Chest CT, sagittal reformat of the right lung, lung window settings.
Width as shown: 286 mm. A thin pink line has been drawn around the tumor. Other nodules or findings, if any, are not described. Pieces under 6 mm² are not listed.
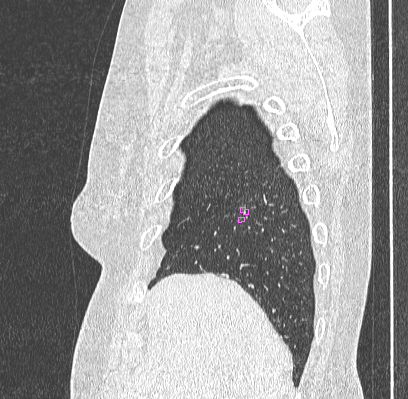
The outlined tumor is cut in two separate parts on this plane. The tumor lies in the right lung, surrounded by aerated lung. Part 1 measures about 6 by 4 mm. Part 2 measures about 4 by 4 mm. Only the margin of the tumor lies in this plane.